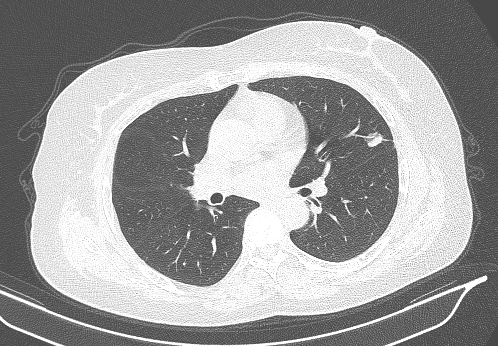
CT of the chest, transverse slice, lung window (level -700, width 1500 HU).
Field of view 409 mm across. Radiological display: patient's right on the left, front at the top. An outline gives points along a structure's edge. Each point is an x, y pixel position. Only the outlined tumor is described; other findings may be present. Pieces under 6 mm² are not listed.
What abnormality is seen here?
A solid nodule is seen within the mid left lung, with aerated lung around it, anteriorly; it measures about 1.6 x 1.3 cm here. Concerning for primary lung cancer.
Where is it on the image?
Its outline runs through 370,129 372,130 375,129 382,136 382,139 379,144 373,147 368,145 367,143 367,137 369,135 368,131.